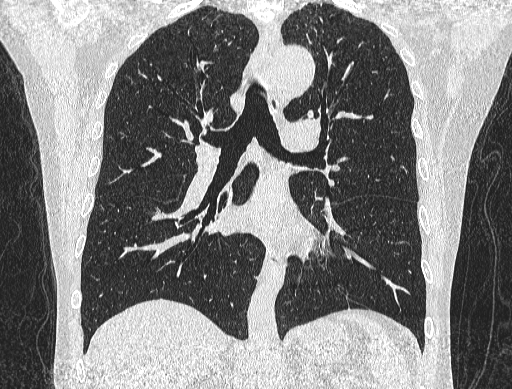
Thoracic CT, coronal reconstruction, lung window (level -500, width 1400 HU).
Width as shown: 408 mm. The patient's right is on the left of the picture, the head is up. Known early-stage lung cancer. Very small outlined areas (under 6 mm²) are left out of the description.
There is a nodule in the right lung, surrounded by aerated lung, measuring about 19 x 14 mm on this plane. This is the known early-stage lung cancer.